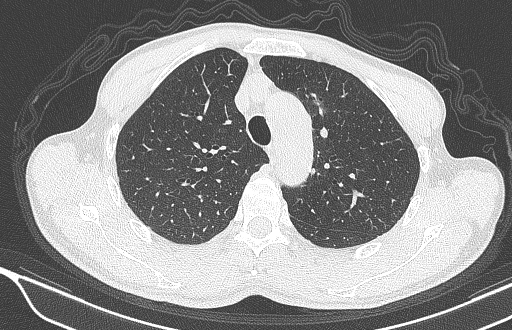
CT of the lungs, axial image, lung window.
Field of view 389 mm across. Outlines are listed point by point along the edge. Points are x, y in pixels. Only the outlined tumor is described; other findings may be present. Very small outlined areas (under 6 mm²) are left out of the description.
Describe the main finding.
Nodule in the upper left lung, surrounded by aerated lung, toward the front, about 17 x 11 mm in this plane. Concerning for primary lung cancer.
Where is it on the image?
Its edge follows 318,96 325,97 325,103 328,109 327,113 320,112 317,106 312,101 313,97.